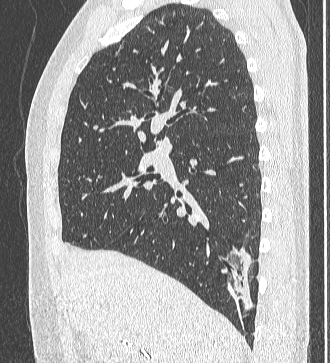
CT of the lungs, sagittal reformat of the right lung, lung window settings.
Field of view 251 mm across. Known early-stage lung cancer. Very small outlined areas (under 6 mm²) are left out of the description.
There is a nodule within the lower right lung, toward the back, measuring about 3.5 x 2.6 cm on this plane. This is the known early-stage lung cancer.